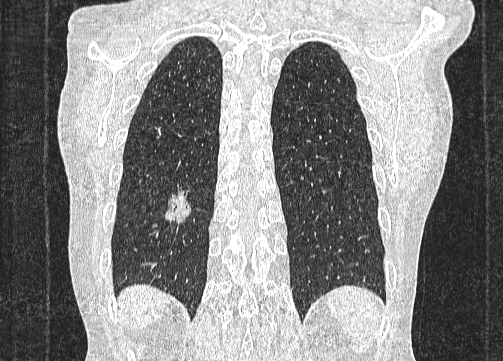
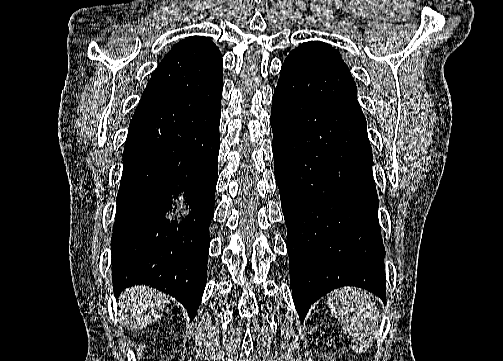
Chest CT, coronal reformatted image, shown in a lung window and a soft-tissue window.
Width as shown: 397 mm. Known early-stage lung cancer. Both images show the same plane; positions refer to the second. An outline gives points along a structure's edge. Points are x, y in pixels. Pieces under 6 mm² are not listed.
{"findings": "This plane shows a nodule within the lower right lung, with aerated lung around it, about 2.7 x 2.1 cm.", "position": "(177, 193) (185, 194) (192, 207) (191, 211) (189, 214) (186, 215) (184, 218) (184, 221) (182, 223) (179, 223) (176, 220) (175, 221) (166, 221) (165, 218) (165, 213) (167, 209) (167, 203) (169, 201) (169, 198) (171, 197) (172, 194).", "impression": "This is the known early-stage lung cancer."}